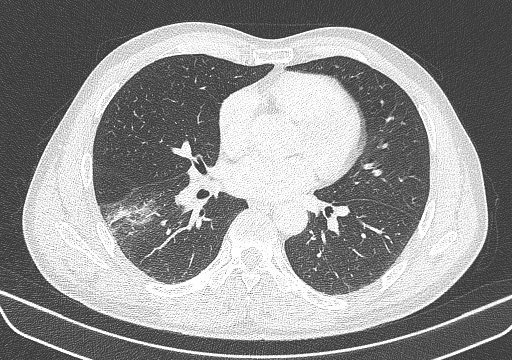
Thoracic CT, transverse slice through the mid lungs, lung window (level -600, width 1500 HU).
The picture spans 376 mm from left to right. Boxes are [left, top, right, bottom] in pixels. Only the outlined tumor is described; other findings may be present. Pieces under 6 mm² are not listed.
Description: There is a lesion within the mid right lung, with aerated lung around it, measuring about 3.0 x 1.9 cm on this slice. This slice lies near the upper end of the tumor. It lies within [117, 207, 155, 232].